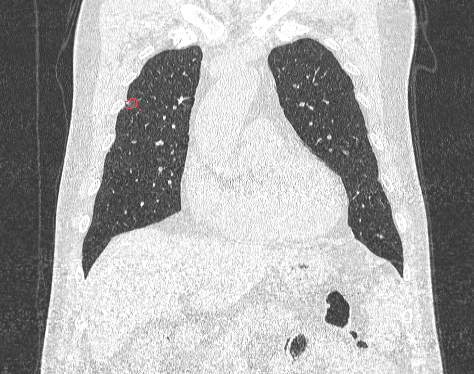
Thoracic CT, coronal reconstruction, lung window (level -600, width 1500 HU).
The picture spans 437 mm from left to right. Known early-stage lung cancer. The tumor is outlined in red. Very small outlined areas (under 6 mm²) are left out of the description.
Description: A nodule is seen within the right lung; it measures about 11 x 8 mm here. This plane passes near the tumor's edge.